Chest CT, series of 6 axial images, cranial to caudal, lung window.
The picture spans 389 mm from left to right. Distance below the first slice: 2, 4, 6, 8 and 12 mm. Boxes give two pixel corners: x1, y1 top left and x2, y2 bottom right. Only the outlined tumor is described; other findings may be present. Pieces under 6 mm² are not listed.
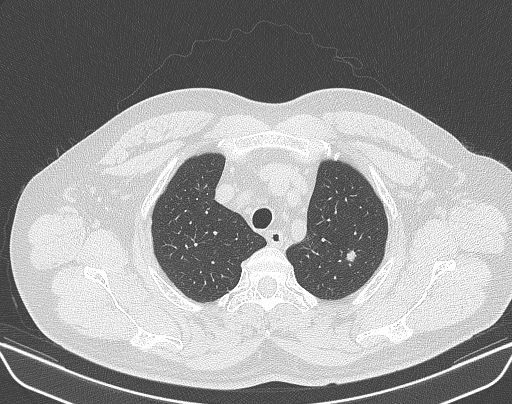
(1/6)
Nodule in the upper left lung, surrounded by aerated lung, about 10 x 7 mm in this plane. It lies within x1=346 y1=251 x2=355 y2=263.
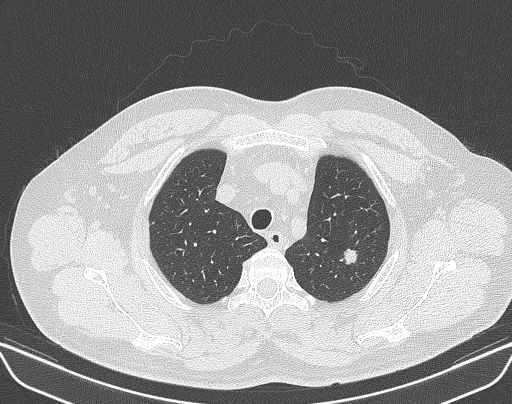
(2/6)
At this level it is about 1.4 x 1.2 cm. Its bounding box is x1=341 y1=248 x2=356 y2=265.
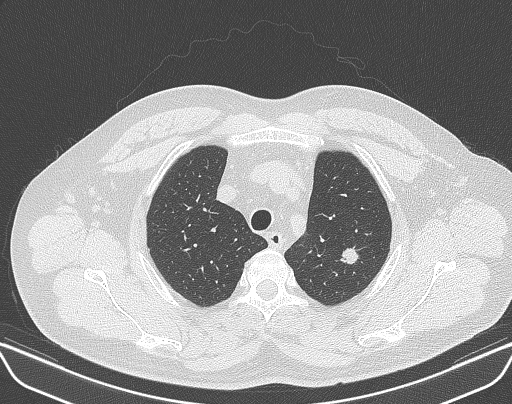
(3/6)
The solid nodule measures about 15 by 13 mm here.
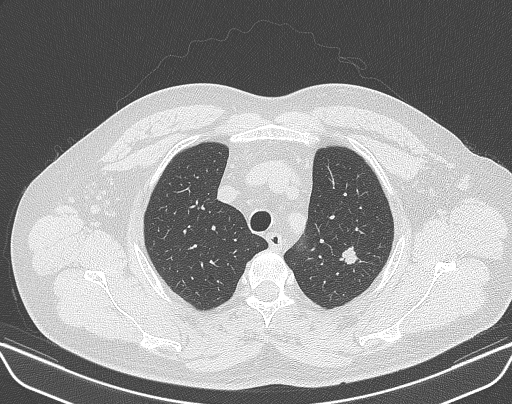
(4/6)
It measures about 13 by 12 mm on this slice. Position: x1=341 y1=248 x2=356 y2=263.
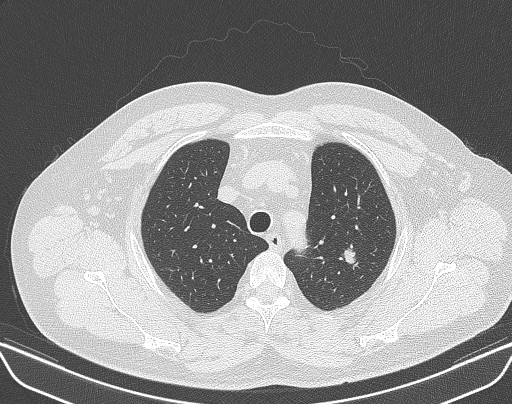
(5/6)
At this level it is about 12 by 10 mm. Its bounding box is x1=344 y1=250 x2=355 y2=262.
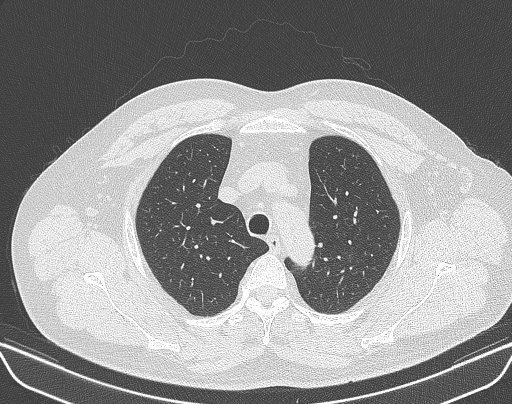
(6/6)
At this level it is about 6 x 5 mm. This slice lies near the lower end of the tumor. Its bounding box is x1=347 y1=252 x2=353 y2=259.
Impression: The solid nodule measures 1.5 x 1.3 cm at its widest and spans 14 mm craniocaudally. Concerning for primary lung cancer.